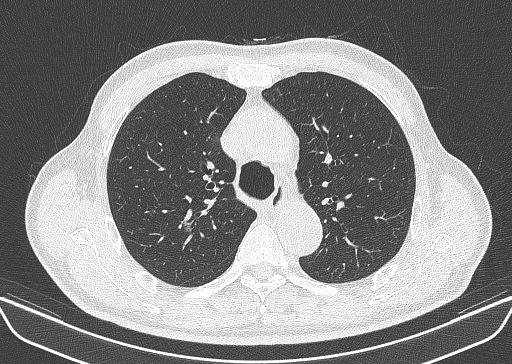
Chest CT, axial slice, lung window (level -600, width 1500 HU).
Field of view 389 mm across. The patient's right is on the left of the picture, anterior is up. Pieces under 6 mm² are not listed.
Description: Nodule within the upper right lung, with aerated lung around it, toward the back, about 15 x 14 mm in this plane.
IMPRESSION: Primary lung cancer should be considered.